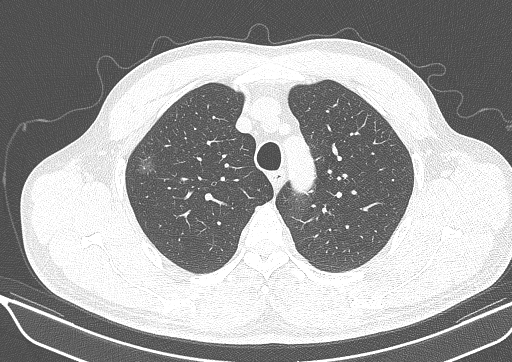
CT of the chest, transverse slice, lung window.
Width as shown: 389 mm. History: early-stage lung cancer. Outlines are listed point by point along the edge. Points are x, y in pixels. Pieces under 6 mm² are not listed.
Description: Ground-glass nodule within the upper right lung, with aerated lung around it, about 17 by 16 mm in this plane. Its outline runs through 149,156 154,160 153,167 156,171 154,173 152,172 146,175 143,175 138,171 139,169 137,168 137,162 141,162.
IMPRESSION: This is the known early-stage lung cancer.